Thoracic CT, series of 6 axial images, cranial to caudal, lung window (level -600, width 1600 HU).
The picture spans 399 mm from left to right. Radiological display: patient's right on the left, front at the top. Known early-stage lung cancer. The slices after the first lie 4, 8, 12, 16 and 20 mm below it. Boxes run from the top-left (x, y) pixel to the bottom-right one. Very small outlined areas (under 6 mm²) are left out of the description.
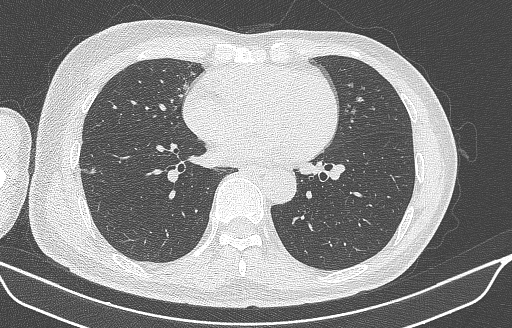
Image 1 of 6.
There is a nodule within the right lung, with aerated lung around it, measuring about 10 by 6 mm on this slice. This slice lies near the upper end of the tumor. Position: (85, 167) to (97, 174).
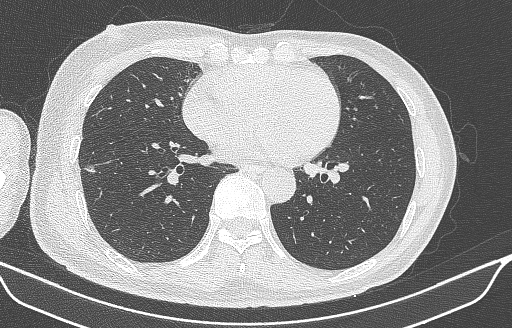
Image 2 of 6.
The nodule measures about 14 x 8 mm here. Location on the image: (82, 164) to (98, 174).
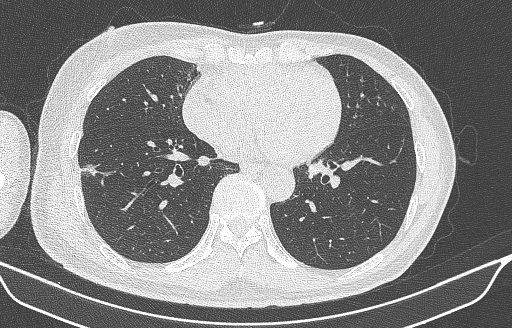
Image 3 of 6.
There is a nodule within the lower right lung, measuring about 17 x 13 mm on this slice. It lies within (81, 163) to (100, 177).
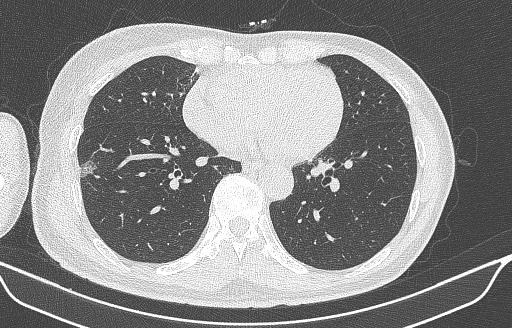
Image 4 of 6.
A nodule is seen in the lower right lung; it measures about 1.8 x 1.5 cm here. Its bounding box is (78, 161) to (97, 178).
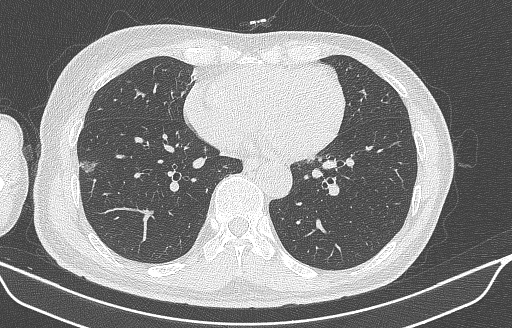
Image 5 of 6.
This slice shows a nodule in the lower right lung, about 14 x 11 mm. Position: (79, 161) to (95, 173).
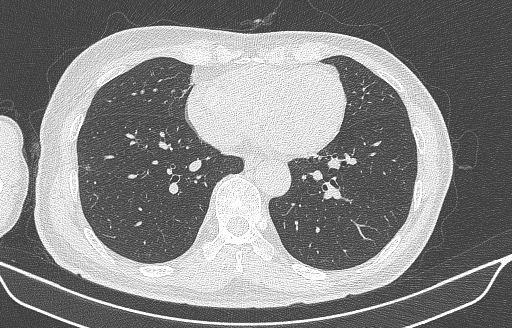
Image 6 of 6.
This slice shows a nodule in the lower right lung, surrounded by aerated lung, about 9 x 7 mm. This slice lies near the lower end of the tumor. Its bounding box is (83, 163) to (93, 171).
IMPRESSION: The nodule measures 18 x 15 mm at its widest and spans 23 mm craniocaudally. This is the known early-stage lung cancer.